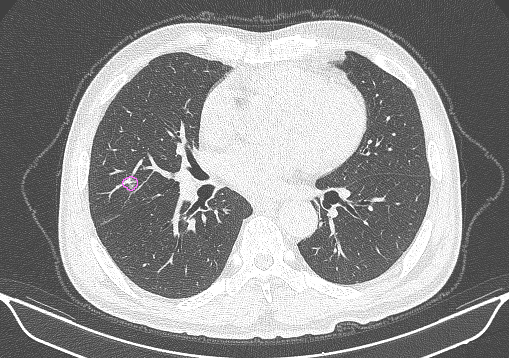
Chest CT, axial image, lung window settings.
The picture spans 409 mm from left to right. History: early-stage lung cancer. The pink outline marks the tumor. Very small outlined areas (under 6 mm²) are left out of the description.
- Findings: A nodule is seen within the right lung, with aerated lung around it; it measures about 11 by 10 mm here.
- Impression: In keeping with the known early-stage lung cancer.